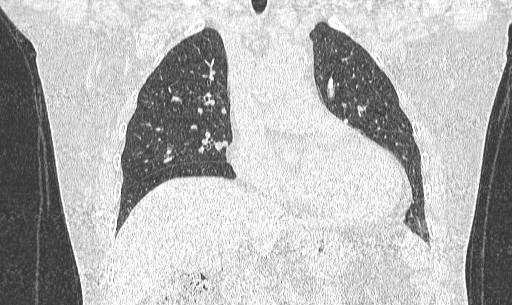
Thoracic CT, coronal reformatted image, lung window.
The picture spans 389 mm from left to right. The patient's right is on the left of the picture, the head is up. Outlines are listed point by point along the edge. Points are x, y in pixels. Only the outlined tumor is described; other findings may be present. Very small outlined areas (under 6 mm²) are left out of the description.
- Findings: There is a nodule within the right lung, with aerated lung around it, measuring about 12 x 7 mm on this plane. This plane passes near the tumor's edge.
- Position: 171,150 174,151 175,153 174,156 169,161 166,162 163,161 162,158 165,155 167,155 169,151.